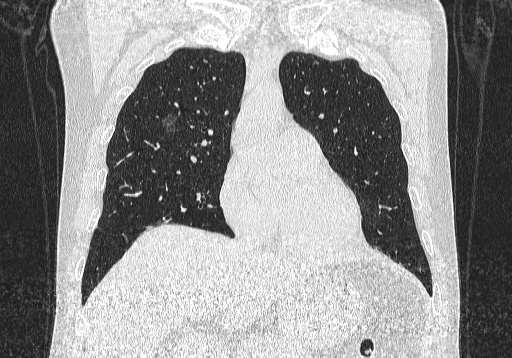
Chest CT, coronal reconstruction, lung window.
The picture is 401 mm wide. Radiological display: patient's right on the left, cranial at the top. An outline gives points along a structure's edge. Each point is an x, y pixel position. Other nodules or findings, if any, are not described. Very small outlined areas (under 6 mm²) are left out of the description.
A ground-glass nodule is seen in the mid right lung, surrounded by aerated lung; it measures about 16 by 14 mm here. Outline: 167,114 175,115 176,132 168,133 163,128 163,121 166,118. Suspicious for primary lung cancer.